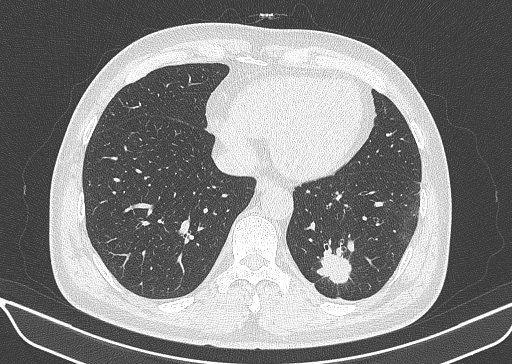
Thoracic CT, axial slice, lung window (level -600, width 1500 HU).
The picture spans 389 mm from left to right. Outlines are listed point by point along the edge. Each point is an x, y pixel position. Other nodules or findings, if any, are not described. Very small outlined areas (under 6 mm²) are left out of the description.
FINDINGS: This slice shows a solid nodule in the lower left lung, surrounded by aerated lung, posteriorly, about 27 by 27 mm. Outline: 329,252 336,255 344,256 351,266 350,275 348,279 340,285 331,280 328,280 325,277 322,278 318,275 319,273 317,270 320,267 321,262 320,259.
Impression: Suspicious for primary lung cancer.